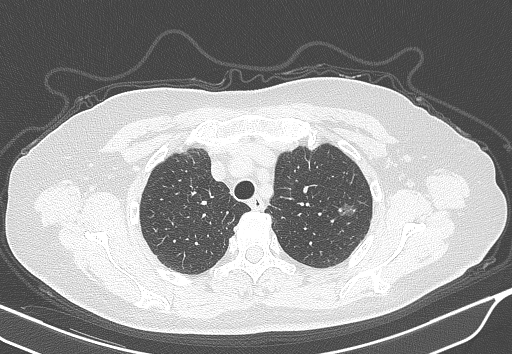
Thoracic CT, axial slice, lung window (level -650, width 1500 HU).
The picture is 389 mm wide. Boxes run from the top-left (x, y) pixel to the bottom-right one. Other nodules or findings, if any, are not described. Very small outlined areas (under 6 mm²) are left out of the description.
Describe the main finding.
This slice shows a nodule within the upper left lung, with aerated lung around it, about 14 x 12 mm. Primary lung cancer should be considered.
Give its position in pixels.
It lies within (338, 203) to (356, 217).